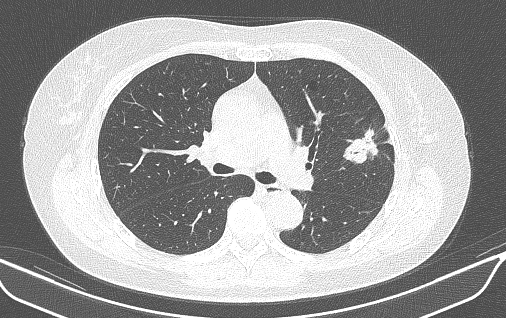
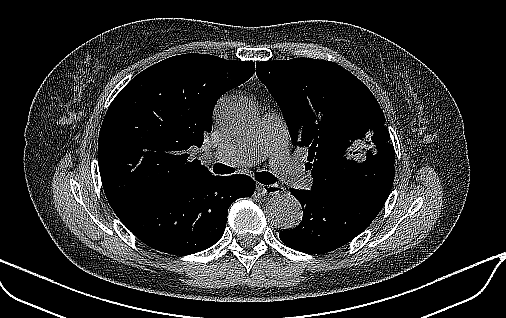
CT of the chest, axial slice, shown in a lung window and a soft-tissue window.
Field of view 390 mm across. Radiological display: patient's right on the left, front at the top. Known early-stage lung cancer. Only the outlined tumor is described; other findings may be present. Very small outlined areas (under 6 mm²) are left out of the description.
FINDINGS: There is a solid mass in the mid left lung, surrounded by aerated lung, measuring about 31 x 21 mm on this slice.
Conclusion: This is the known early-stage lung cancer.